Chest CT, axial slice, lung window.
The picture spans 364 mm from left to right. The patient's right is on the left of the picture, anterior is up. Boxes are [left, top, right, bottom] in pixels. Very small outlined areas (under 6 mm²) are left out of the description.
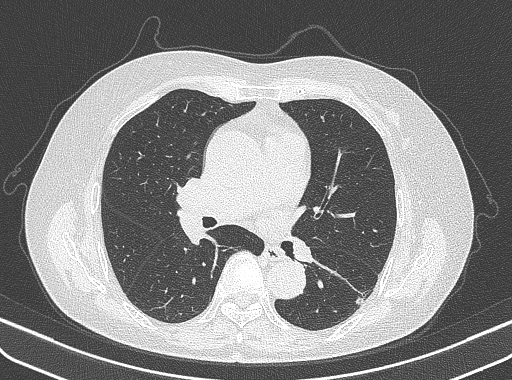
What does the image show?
There is a nodule in the mid left lung, toward the back, measuring about 9 x 9 mm on this slice. Primary lung cancer should be considered.
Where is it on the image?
Position: [355, 296, 364, 305].